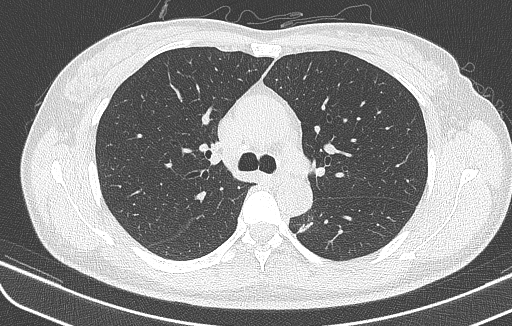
CT of the chest, series of 5 axial images, cranial to caudal, lung window.
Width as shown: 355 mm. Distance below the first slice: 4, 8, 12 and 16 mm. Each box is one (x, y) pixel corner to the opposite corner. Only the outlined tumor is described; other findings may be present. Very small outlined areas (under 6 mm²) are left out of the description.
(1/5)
Nodule within the left lung, posteriorly, about 7 by 5 mm in this plane. The tumor is larger on the slices below. Position: (301, 225) to (308, 232).
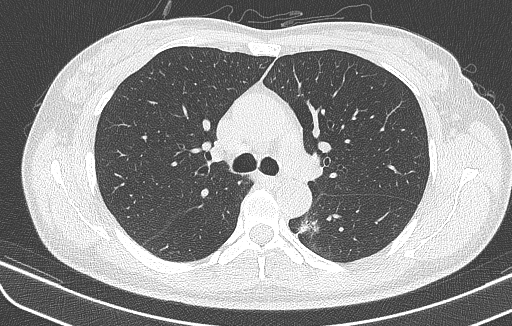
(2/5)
At this level it is about 15 x 10 mm. It lies within (298, 220) to (318, 232).
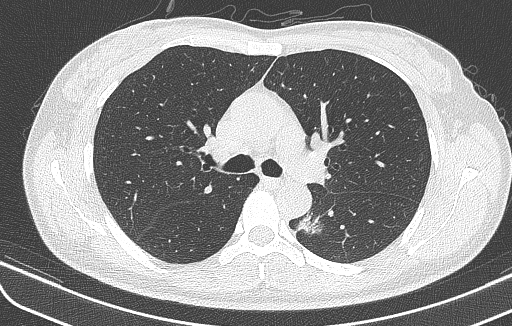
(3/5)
This slice shows a nodule within the mid left lung, posteriorly, about 19 x 16 mm.
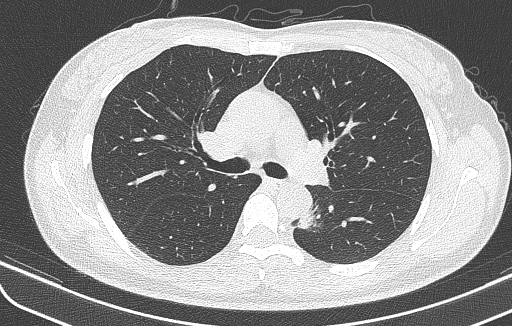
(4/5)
It measures about 1.8 x 1.4 cm on this slice.
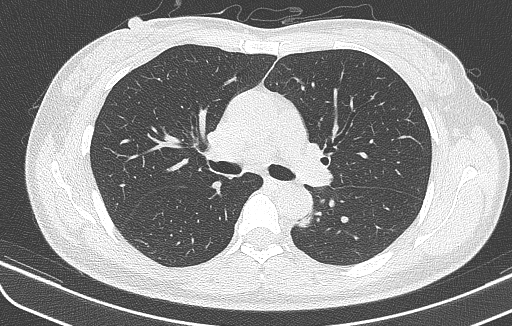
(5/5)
At this level it is about 18 x 9 mm.
Summary: The nodule measures 20 by 17 mm at its widest and spans 22 mm craniocaudally. Concerning for primary lung cancer.